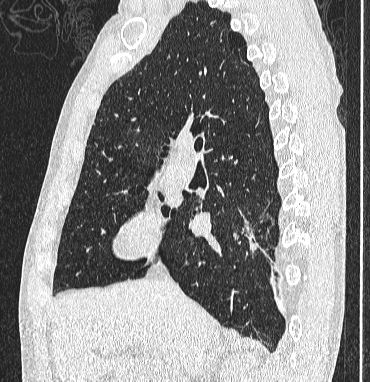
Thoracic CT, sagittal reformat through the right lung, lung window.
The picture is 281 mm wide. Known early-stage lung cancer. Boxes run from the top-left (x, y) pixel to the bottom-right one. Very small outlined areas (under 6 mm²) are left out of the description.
Findings: A nodule is seen in the lower right lung, toward the back; it measures about 10 by 7 mm here. This plane passes near the tumor's edge. It lies within (249, 242) to (257, 252).